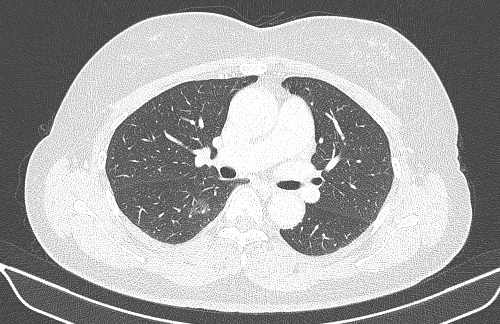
Chest CT, axial slice at the level of the middle lung zones, lung window.
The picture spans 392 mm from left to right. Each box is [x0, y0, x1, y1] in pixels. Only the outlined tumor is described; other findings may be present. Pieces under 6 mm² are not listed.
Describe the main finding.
A nodule is seen within the mid right lung, toward the back; it measures about 19 by 15 mm here. Suspicious for primary lung cancer.
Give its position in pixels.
Location on the image: [188, 198, 208, 216].